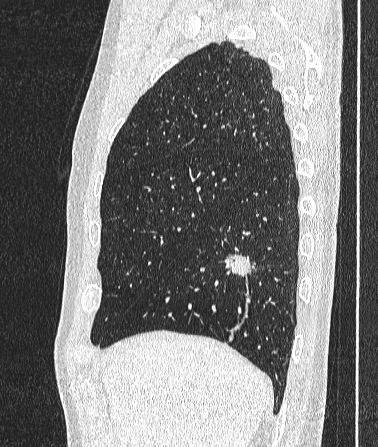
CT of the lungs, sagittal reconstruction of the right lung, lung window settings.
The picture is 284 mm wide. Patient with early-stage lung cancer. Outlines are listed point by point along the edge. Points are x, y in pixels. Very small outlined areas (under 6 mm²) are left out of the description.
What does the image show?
A solid nodule is seen within the lower right lung, with aerated lung around it, posteriorly; it measures about 23 x 17 mm here. This is the known early-stage lung cancer.
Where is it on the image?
Its edge follows 229,254 240,255 241,257 249,257 249,261 251,263 254,263 254,268 252,269 252,272 251,273 247,272 243,276 238,276 237,274 232,273 229,267 226,265 226,259 229,257.